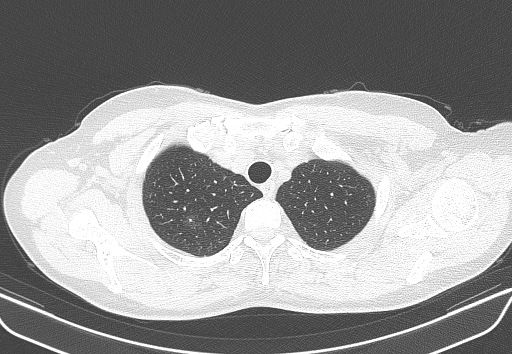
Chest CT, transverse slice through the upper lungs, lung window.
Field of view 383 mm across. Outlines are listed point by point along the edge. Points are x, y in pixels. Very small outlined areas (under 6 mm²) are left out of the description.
This slice shows a nodule in the upper right lung, surrounded by aerated lung, about 13 by 9 mm. Its edge follows 192,215 199,217 198,222 203,224 202,228 196,229 190,224. Suspicious for primary lung cancer.